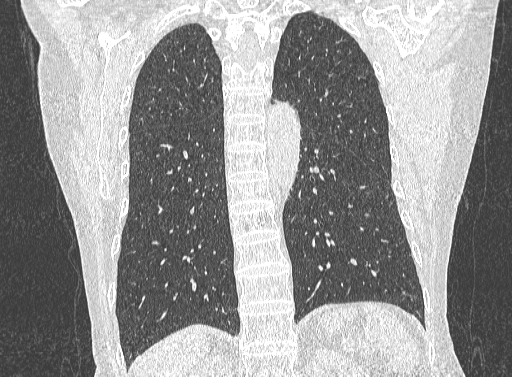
Chest CT, coronal reconstruction, lung window.
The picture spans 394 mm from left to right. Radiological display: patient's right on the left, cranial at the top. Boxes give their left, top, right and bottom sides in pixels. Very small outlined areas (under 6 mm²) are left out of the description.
- Findings: There is a nodule within the lower right lung, with aerated lung around it, measuring about 6 x 5 mm on this plane. Only the margin of the tumor lies in this plane.
- Position: left=217, top=305, right=222, bottom=311.